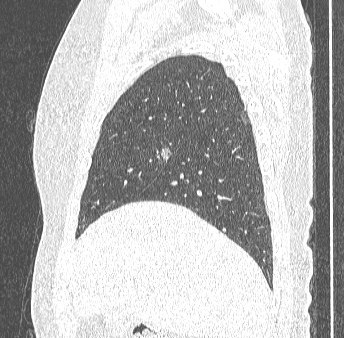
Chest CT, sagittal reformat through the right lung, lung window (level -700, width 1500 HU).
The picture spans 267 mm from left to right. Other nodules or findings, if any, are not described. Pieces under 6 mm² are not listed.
There is a nodule in the mid right lung, surrounded by aerated lung, measuring about 18 x 13 mm on this plane. Primary lung cancer should be considered.